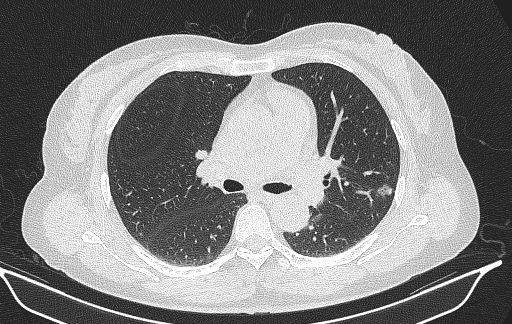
Chest CT, transverse slice through the mid lungs, lung window settings.
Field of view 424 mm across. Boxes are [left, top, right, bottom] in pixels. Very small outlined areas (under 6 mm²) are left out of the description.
Findings: Nodule within the mid left lung, about 1.6 x 1.4 cm in this plane. Position: [377, 183, 393, 200].
IMPRESSION: Suspicious for primary lung cancer.